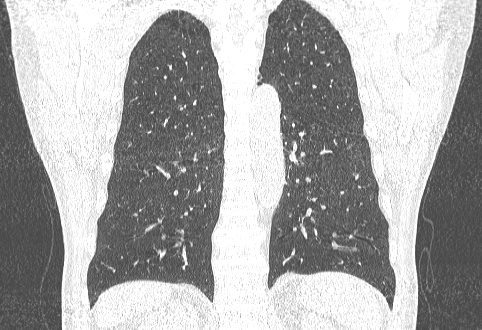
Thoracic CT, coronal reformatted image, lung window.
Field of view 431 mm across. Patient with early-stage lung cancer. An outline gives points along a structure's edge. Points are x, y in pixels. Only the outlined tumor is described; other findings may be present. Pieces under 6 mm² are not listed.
{"findings": "This plane shows a nodule within the mid left lung, with aerated lung around it, about 17 by 11 mm.", "position": "354,140 358,141 358,144 354,146 354,151 356,153 356,157 355,158 351,157 351,152 347,149 347,145.", "impression": "This is the known early-stage lung cancer."}